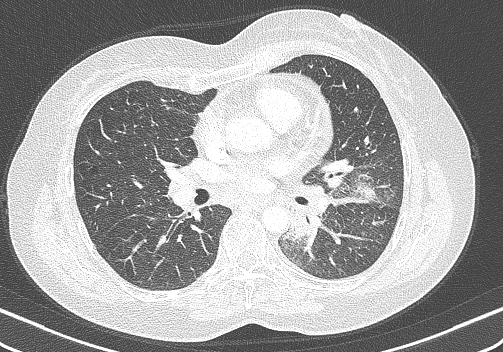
Thoracic CT, series of 7 axial images, cranial to caudal, lung window.
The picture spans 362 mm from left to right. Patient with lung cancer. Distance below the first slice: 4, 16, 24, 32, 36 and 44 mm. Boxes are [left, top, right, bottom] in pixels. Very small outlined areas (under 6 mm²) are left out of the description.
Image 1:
Lesion in the mid left lung, toward the back, about 27 x 20 mm in this plane. Position: [287, 212, 313, 244].
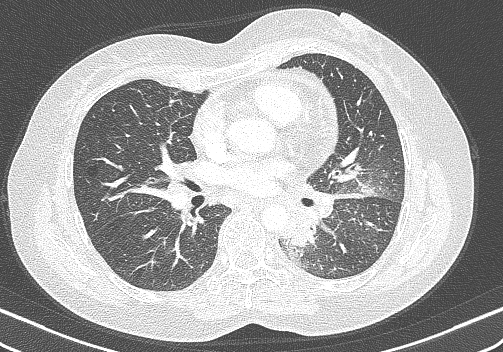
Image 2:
Solid mass within the left lung, posteriorly, about 33 by 25 mm in this plane. Its bounding box is [283, 208, 318, 249].
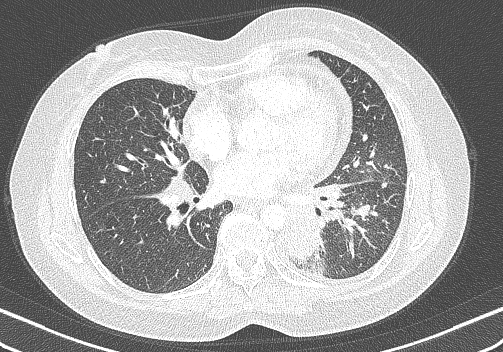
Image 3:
The solid mass measures about 3.9 x 3.1 cm here. Its bounding box is [279, 207, 321, 258].
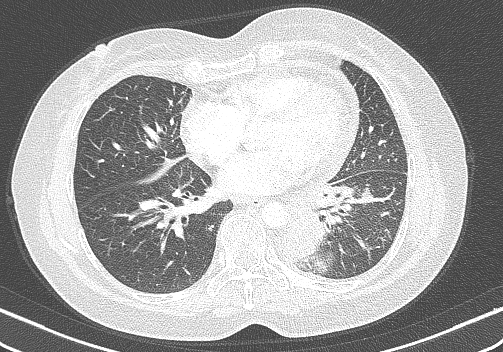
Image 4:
This slice shows a solid mass within the lower left lung, toward the back, about 4.1 x 3.4 cm. Position: [277, 203, 324, 258].
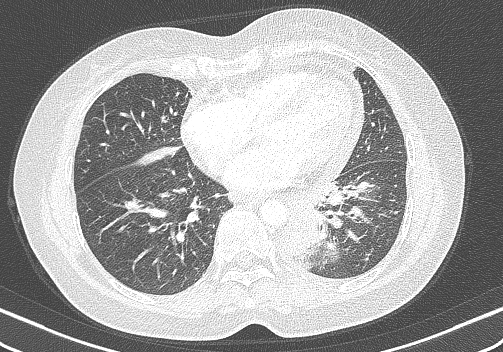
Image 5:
It measures about 42 by 36 mm on this slice. Position: [270, 202, 324, 256].
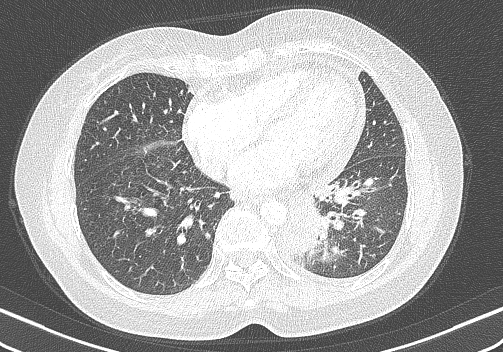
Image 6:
Solid mass in the lower left lung, about 3.9 x 3.2 cm in this plane. Location on the image: [275, 202, 324, 251].
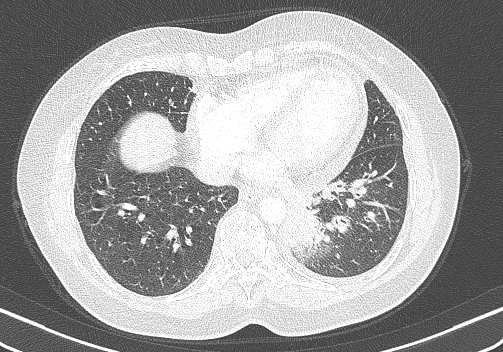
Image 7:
At this level it is about 42 x 25 mm. It lies within [280, 195, 313, 252].
Impression: Solid mass measuring 42 x 36 mm on its widest slice and 58 mm from top to bottom, volume about 41 mL. This is the known lung cancer.